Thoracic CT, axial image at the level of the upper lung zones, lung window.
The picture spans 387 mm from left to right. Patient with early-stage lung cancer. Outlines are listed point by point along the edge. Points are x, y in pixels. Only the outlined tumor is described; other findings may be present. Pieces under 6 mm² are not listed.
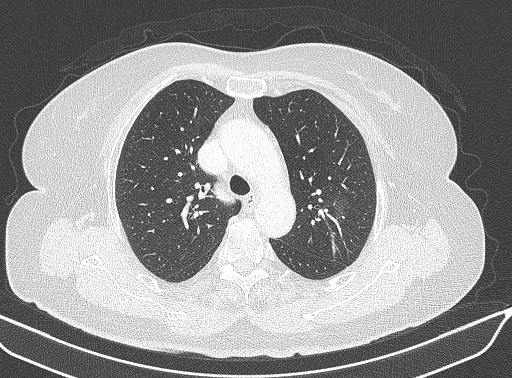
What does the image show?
There is a lesion in the upper left lung, surrounded by aerated lung, measuring about 22 by 16 mm on this slice. The tumor is larger on the slices above.
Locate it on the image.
Outline: (338, 197) (349, 198) (345, 203) (343, 208) (344, 210) (343, 215) (340, 218) (334, 217) (330, 213) (327, 214) (325, 212) (330, 201).